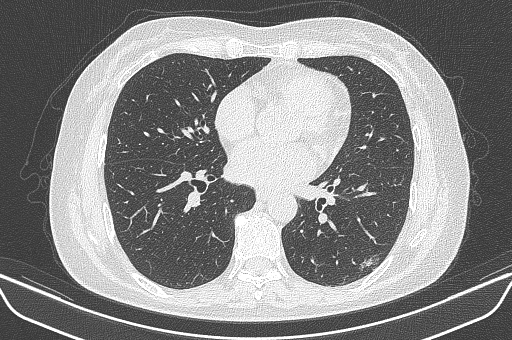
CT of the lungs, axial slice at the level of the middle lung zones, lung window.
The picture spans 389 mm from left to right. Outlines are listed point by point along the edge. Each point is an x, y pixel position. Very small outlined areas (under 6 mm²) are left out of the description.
- Findings: There is a pure ground-glass nodule within the mid left lung, toward the back, measuring about 22 by 15 mm on this slice.
- Position: (375, 252) (379, 254) (379, 262) (377, 266) (371, 270) (368, 268) (362, 274) (360, 274) (358, 272) (359, 264) (357, 262) (363, 259) (366, 259) (369, 256) (372, 256).
- Impression: Primary lung cancer should be considered.